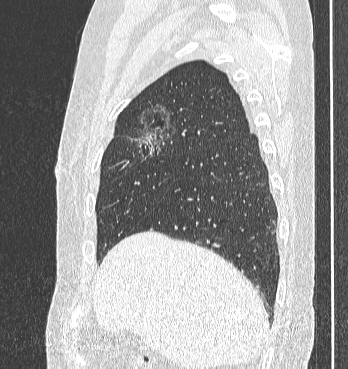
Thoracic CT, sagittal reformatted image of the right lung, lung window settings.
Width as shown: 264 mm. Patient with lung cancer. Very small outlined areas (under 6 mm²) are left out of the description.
FINDINGS: There is a mass within the mid right lung, with aerated lung around it, measuring about 48 by 34 mm on this plane.
Impression: In keeping with the known lung cancer.